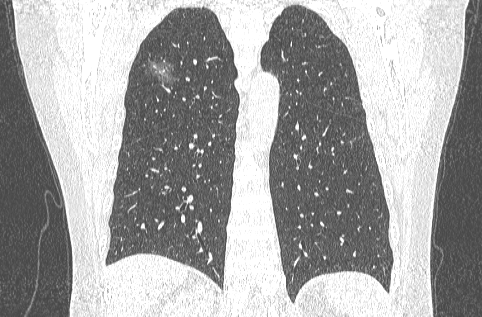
Thoracic CT, coronal reformatted image, lung window settings.
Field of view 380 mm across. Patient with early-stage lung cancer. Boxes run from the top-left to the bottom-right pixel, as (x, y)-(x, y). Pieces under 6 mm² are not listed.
There is a nodule within the upper right lung, with aerated lung around it, measuring about 2.8 x 1.8 cm on this plane. Its bounding box is (146, 60)-(175, 85). This is the known early-stage lung cancer.